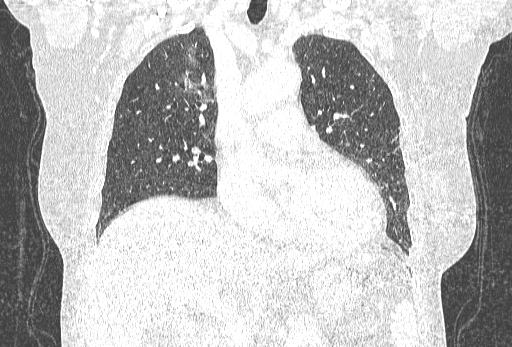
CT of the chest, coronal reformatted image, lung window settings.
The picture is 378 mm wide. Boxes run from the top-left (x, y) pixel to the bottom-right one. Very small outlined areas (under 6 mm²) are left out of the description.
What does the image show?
The outlined tumor is cut in two separate parts on this plane. The tumor lies in the upper right lung, surrounded by aerated lung. Part 1 measures about 19 by 11 mm. Part 2 measures about 8 x 4 mm. This plane passes near the tumor's edge.
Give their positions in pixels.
Part 1. Location on the image: (181, 74) to (203, 86). Part 2. Its bounding box is (196, 89) to (200, 98).